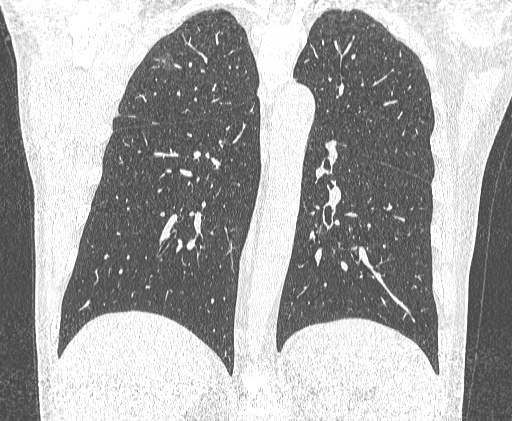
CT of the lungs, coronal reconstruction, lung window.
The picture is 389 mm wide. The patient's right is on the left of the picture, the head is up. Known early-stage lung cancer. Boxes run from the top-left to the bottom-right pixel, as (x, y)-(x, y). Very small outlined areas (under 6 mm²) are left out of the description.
A nodule is seen in the upper right lung, surrounded by aerated lung; it measures about 14 x 11 mm here. Position: (159, 53)-(172, 70). In keeping with the known early-stage lung cancer.